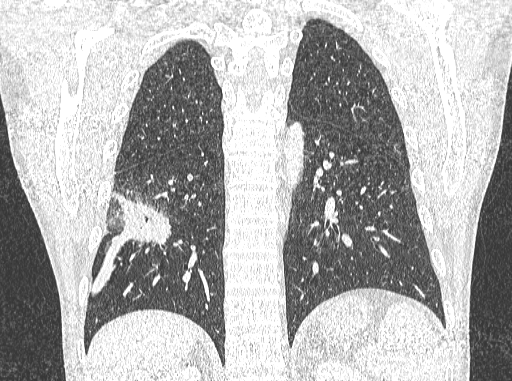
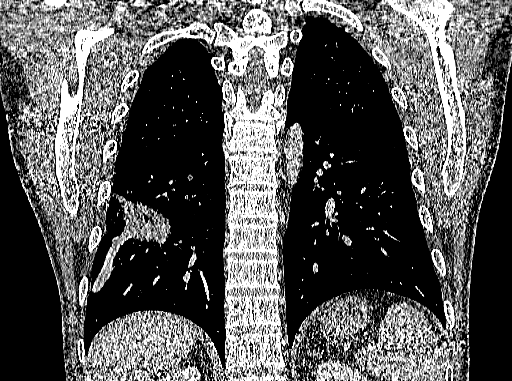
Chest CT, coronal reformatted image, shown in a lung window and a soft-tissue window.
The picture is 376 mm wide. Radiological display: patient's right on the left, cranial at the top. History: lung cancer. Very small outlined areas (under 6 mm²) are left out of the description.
A solid mass is seen in the lower right lung; it measures about 42 by 31 mm here. It has a median attenuation of about 30 HU. In keeping with the known lung cancer.